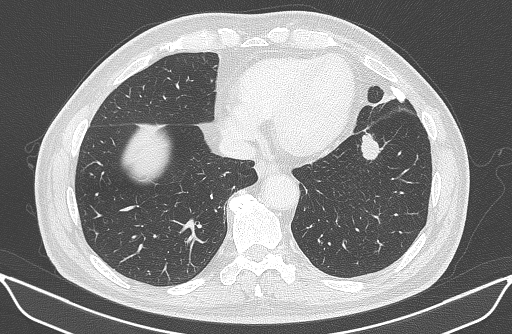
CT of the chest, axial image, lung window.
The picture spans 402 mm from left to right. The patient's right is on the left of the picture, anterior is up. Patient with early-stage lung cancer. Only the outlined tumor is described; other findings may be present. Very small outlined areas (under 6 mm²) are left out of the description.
Description: There is a solid nodule within the lower left lung, with aerated lung around it, measuring about 22 by 14 mm on this slice.
Impression: In keeping with the known early-stage lung cancer.